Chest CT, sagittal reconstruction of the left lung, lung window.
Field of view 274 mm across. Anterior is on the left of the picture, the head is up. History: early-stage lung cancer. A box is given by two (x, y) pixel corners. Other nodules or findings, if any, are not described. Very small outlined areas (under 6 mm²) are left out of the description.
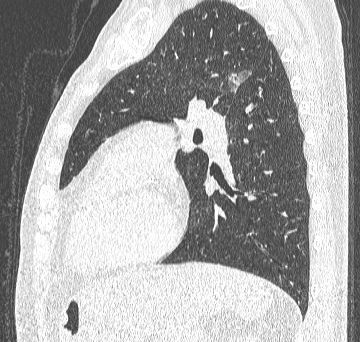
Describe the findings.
Nodule within the upper left lung, with aerated lung around it, posteriorly, about 20 by 13 mm in this plane. This is the known early-stage lung cancer.
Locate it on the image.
Its bounding box is (229, 70)-(248, 91).